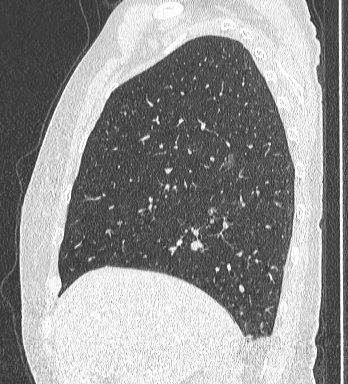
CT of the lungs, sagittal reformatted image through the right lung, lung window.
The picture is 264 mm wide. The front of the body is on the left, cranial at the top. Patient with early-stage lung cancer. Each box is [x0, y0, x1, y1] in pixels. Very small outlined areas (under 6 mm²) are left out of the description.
Findings: This plane shows a pure ground-glass nodule in the mid right lung, surrounded by aerated lung, about 12 x 10 mm. Its bounding box is [222, 153, 236, 165].
IMPRESSION: In keeping with the known early-stage lung cancer.